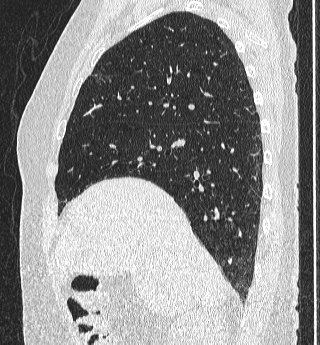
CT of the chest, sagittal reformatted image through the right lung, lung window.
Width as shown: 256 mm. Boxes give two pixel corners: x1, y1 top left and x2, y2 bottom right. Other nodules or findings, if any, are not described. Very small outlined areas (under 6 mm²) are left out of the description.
On this image: There is a nodule within the upper right lung, with aerated lung around it, anteriorly, measuring about 13 by 9 mm on this plane. This plane passes near the tumor's edge. It lies within x1=97 y1=75 x2=111 y2=83.